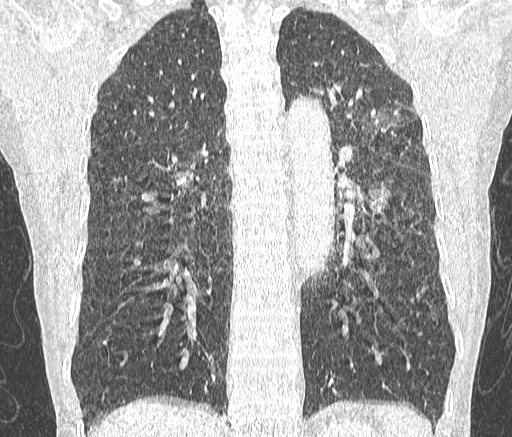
CT of the chest, coronal reformatted image, lung window.
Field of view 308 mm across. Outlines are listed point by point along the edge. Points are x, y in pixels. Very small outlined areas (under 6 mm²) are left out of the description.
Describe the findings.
This plane shows a lesion within the left lung, with aerated lung around it, about 2.3 x 2.1 cm. Primary lung cancer should be considered.
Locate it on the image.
Outline: (375, 105) (382, 105) (385, 108) (391, 108) (392, 110) (399, 113) (401, 122) (391, 125) (393, 134) (377, 135) (374, 132) (368, 132) (366, 130) (366, 126) (370, 124) (369, 115) (372, 112) (373, 106).